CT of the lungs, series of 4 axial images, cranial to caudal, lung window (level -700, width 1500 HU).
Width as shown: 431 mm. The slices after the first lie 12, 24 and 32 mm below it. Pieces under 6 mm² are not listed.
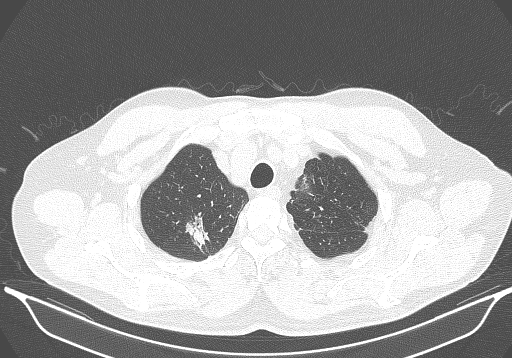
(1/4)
A lesion is seen within the upper right lung, with aerated lung around it, posteriorly; it measures about 3.0 x 2.2 cm here.
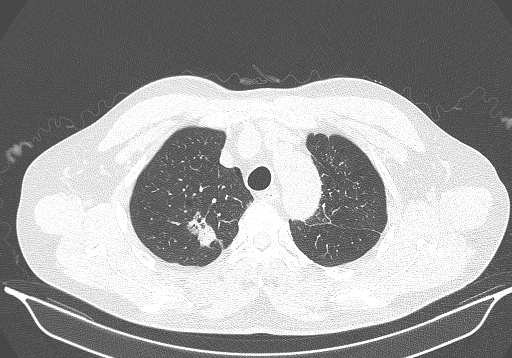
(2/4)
The mass measures about 33 by 24 mm here.
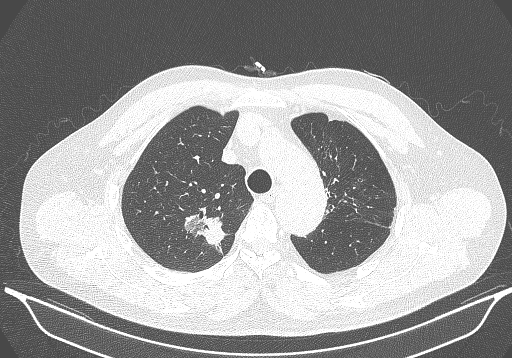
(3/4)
There is a mass within the upper right lung, toward the back, measuring about 43 by 29 mm on this slice.
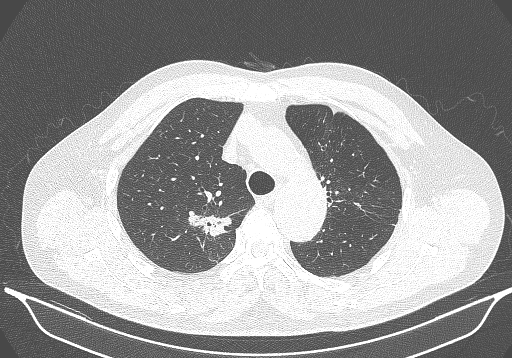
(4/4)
A mass is seen within the upper right lung; it measures about 38 by 21 mm here.
IMPRESSION: Mass measuring 43 x 29 mm on its widest slice and 57 mm from top to bottom, volume about 23 mL. Primary lung cancer should be considered.